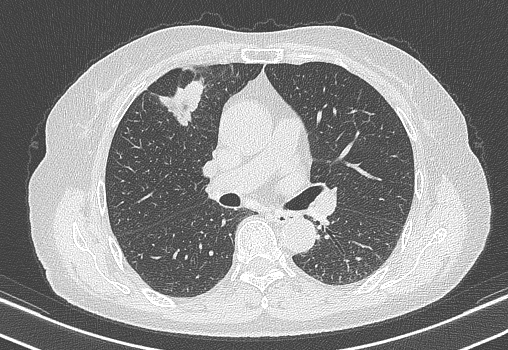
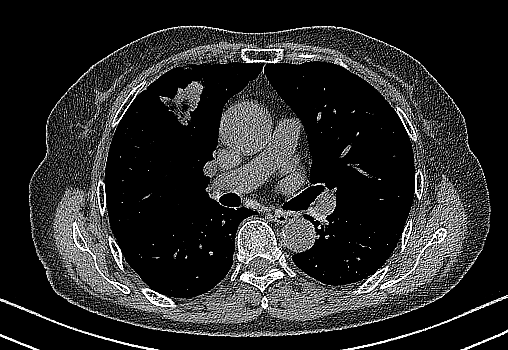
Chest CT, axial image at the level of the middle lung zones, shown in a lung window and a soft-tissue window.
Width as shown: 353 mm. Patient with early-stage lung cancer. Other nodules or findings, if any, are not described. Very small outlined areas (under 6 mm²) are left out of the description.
- Findings: A solid mass is seen within the mid right lung, with aerated lung around it, toward the front; it measures about 3.4 x 2.7 cm here.
- Impression: In keeping with the known early-stage lung cancer.